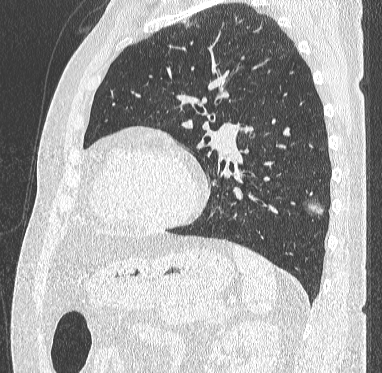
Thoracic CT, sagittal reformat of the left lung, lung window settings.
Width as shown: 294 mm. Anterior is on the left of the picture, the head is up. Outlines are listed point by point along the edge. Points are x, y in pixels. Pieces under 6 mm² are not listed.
- Findings: Nodule within the lower left lung, with aerated lung around it, toward the back, about 20 by 17 mm in this plane.
- Position: 309,195 319,195 319,200 321,204 325,205 325,211 322,213 322,216 313,216 311,213 306,212 306,208 304,207 303,204 303,199 308,198.
- Impression: Concerning for primary lung cancer.